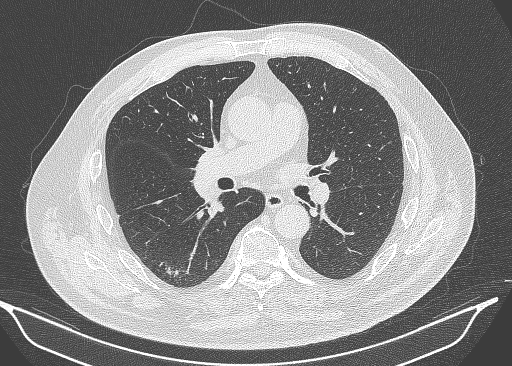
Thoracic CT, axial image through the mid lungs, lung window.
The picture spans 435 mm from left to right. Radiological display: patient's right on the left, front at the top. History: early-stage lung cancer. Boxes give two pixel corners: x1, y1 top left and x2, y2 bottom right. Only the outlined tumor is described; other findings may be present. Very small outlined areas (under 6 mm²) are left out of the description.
Findings: This slice shows a lesion within the mid right lung, with aerated lung around it, posteriorly, about 15 by 11 mm. The tumor is larger on the slices above. Its bounding box is x1=167 y1=265 x2=182 y2=279.